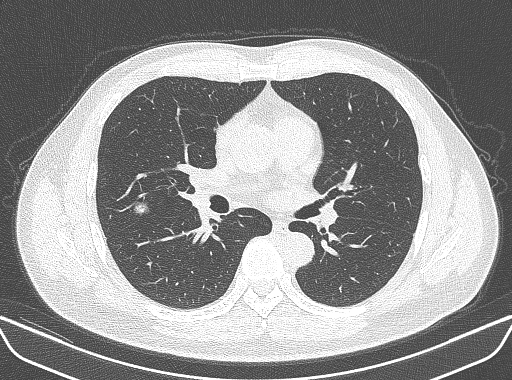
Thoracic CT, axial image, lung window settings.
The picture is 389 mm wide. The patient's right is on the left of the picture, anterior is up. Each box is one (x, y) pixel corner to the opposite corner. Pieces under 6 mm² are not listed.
On this image: Nodule within the mid right lung, with aerated lung around it, about 14 x 11 mm in this plane. Location on the image: (134, 202) to (149, 215).
Impression: Suspicious for primary lung cancer.